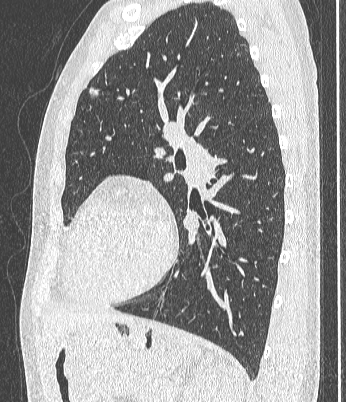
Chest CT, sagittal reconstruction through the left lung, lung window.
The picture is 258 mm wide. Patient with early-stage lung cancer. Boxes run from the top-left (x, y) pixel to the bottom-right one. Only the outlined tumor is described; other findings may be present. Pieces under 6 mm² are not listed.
A nodule is seen in the upper left lung, surrounded by aerated lung, anteriorly; it measures about 12 by 10 mm here. Its bounding box is (89, 86) to (100, 100). In keeping with the known early-stage lung cancer.